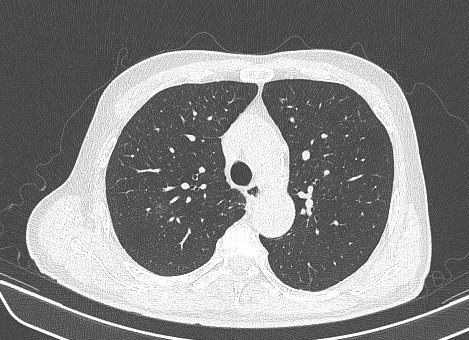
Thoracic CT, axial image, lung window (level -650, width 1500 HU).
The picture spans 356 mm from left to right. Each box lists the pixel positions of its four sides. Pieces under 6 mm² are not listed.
{"findings": "There is a nodule in the right lung, surrounded by aerated lung, measuring about 14 x 12 mm on this slice.", "position": "left=156, top=203, right=172, bottom=216.", "impression": "Suspicious for primary lung cancer."}